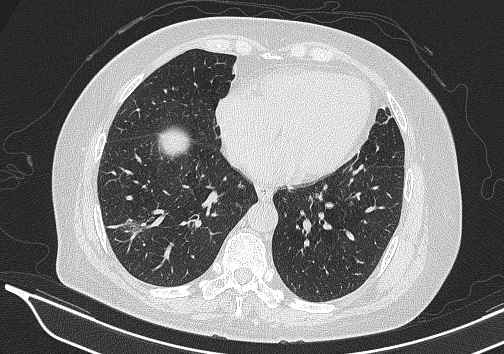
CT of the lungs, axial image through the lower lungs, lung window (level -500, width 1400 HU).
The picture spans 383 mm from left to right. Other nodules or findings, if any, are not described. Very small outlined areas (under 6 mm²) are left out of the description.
Description: Nodule within the lower right lung, with aerated lung around it, toward the back, about 2.3 x 1.8 cm in this plane.
Summary: Suspicious for primary lung cancer.